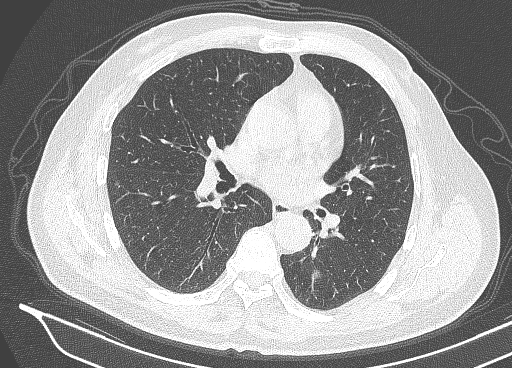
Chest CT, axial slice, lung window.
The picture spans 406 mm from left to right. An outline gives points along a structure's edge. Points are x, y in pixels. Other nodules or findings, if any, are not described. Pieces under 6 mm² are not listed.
Description: There is a nodule within the left lung, with aerated lung around it, posteriorly, measuring about 10 by 9 mm on this slice. Its edge follows 314,269 316,270 318,269 320,271 319,273 321,276 319,280 314,280 311,276 312,271.
Impression: Concerning for primary lung cancer.